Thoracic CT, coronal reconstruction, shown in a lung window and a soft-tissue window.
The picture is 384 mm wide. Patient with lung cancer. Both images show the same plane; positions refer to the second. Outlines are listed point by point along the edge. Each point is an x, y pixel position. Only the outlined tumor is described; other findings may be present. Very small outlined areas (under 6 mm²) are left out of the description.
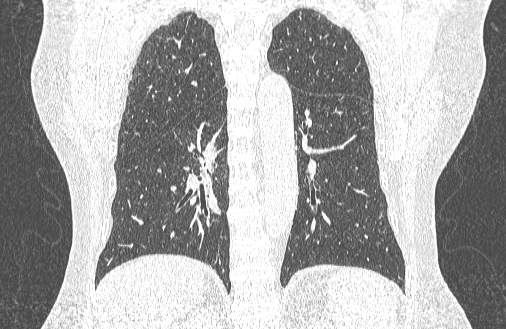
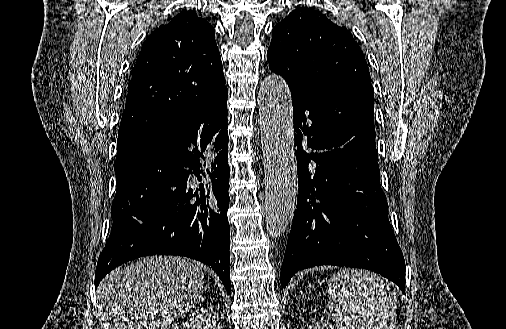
FINDINGS: Solid mass within the right lung, about 60 by 29 mm in this plane. Its outline runs through 213,137 216,137 216,140 212,145 215,149 220,149 218,162 212,173 213,192 223,212 219,215 209,210 208,200 205,207 201,208 196,190 186,189 189,174 194,174 198,181 201,170 199,158.
IMPRESSION: This is the known lung cancer.